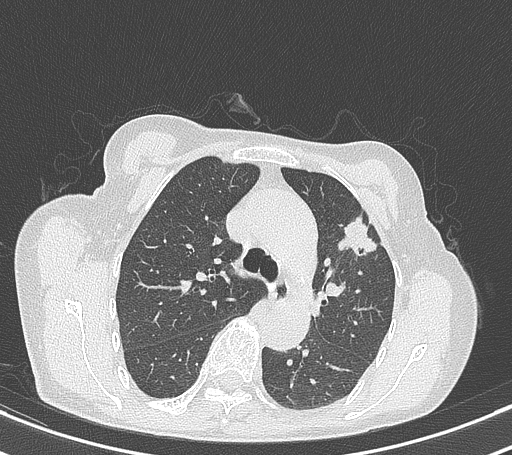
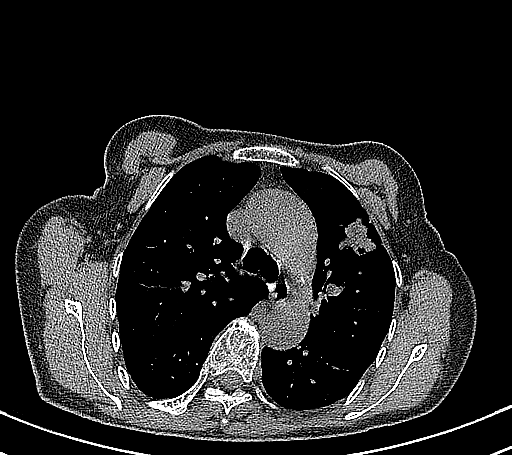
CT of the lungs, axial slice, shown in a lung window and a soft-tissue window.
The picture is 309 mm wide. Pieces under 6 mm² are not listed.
- Findings: Solid nodule within the left lung, with aerated lung around it, about 2.6 x 2.4 cm in this plane.
- Appearance: It has a median CT number of about 10 HU.
- Impression: Suspicious for primary lung cancer.